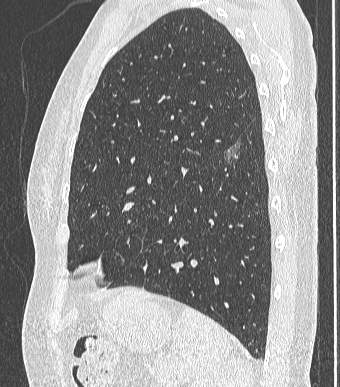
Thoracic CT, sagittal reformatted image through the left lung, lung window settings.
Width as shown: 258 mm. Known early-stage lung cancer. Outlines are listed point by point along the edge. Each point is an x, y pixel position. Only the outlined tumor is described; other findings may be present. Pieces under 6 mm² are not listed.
{"findings": "This plane shows a nodule within the mid left lung, with aerated lung around it, toward the back, about 2.1 x 1.4 cm.", "position": "238,140 242,141 241,152 235,158 235,164 229,164 226,159 222,156 222,150 227,150 231,145 231,143 236,143.", "impression": "This is the known early-stage lung cancer."}